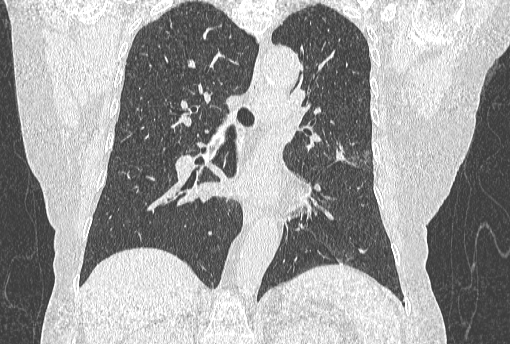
CT of the lungs, coronal reformatted image, lung window settings.
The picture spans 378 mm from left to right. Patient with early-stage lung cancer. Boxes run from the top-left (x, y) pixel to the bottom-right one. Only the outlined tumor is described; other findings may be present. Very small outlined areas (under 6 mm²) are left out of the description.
Description: Nodule in the mid left lung, surrounded by aerated lung, about 1.5 x 1.3 cm in this plane. Its bounding box is (336, 145) to (349, 162).
Summary: In keeping with the known early-stage lung cancer.